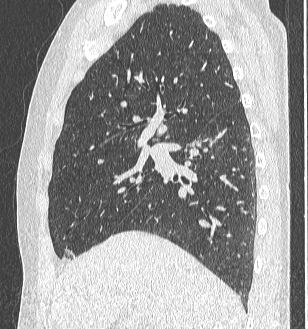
Thoracic CT, sagittal reformat of the right lung, lung window (level -600, width 1600 HU).
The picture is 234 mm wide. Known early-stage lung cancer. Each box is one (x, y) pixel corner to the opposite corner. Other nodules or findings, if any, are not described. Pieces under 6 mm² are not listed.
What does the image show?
The outlined tumor is cut in two separate parts on this plane. The tumor lies within the mid right lung. Part 1 measures about 8 by 7 mm. Part 2 measures about 8 x 6 mm. This plane passes near the tumor's edge.
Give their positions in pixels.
Part 1. Its bounding box is (189, 140) to (198, 148). Part 2. Its bounding box is (206, 134) to (214, 142).